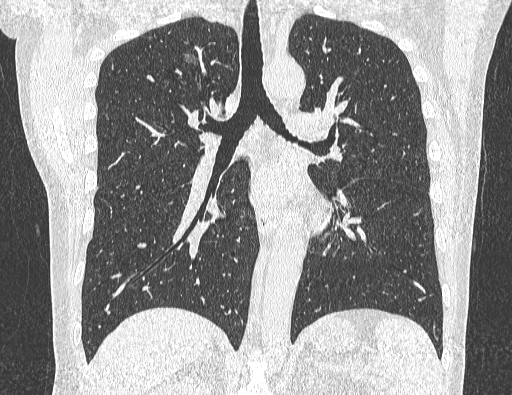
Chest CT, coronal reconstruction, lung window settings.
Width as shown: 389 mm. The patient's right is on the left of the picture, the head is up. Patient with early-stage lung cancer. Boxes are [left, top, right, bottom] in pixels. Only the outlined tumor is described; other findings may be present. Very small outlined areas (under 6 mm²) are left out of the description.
FINDINGS: Pure ground-glass nodule in the upper right lung, about 1.4 x 1.1 cm in this plane. Position: [183, 54, 197, 66].
Conclusion: In keeping with the known early-stage lung cancer.